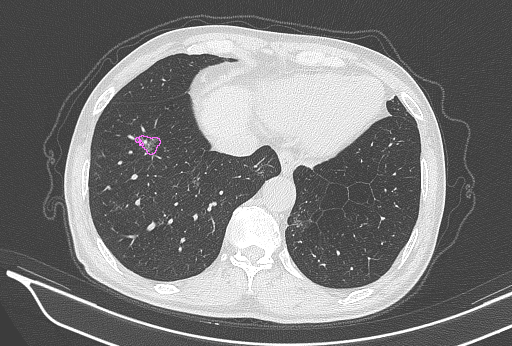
CT of the lungs, axial image at the level of the lower lung zones, lung window.
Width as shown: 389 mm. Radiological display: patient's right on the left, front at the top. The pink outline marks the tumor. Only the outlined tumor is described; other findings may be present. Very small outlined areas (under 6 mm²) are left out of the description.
This slice shows a nodule within the lower right lung, with aerated lung around it, about 16 by 14 mm. Concerning for primary lung cancer.